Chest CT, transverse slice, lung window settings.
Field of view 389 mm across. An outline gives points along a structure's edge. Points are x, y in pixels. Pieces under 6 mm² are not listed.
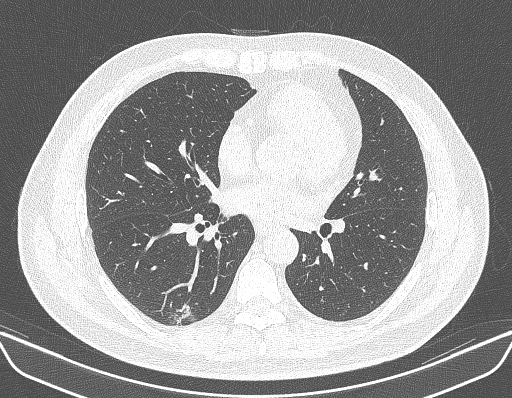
Findings: This slice shows a nodule within the right lung, with aerated lung around it, posteriorly, about 1.9 x 1.1 cm. Its outline runs through 187,304 190,305 191,307 190,309 192,312 191,316 184,318 176,324 169,316 174,311 177,311 180,307.
Impression: Concerning for primary lung cancer.